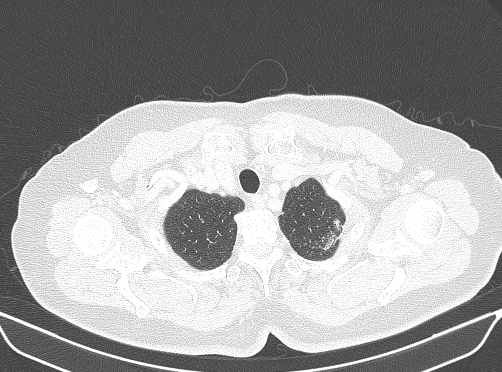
Thoracic CT, transverse slice at the level of the upper lung zones, lung window.
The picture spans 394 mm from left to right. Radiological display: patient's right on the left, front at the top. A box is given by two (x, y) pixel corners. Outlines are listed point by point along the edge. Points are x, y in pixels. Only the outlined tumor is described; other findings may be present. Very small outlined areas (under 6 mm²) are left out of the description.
FINDINGS: Two separate areas of tumor are outlined on this slice. The tumor lies within the upper left lung. Part 1 measures about 2.9 x 1.7 cm. Part 2 measures about 5 x 5 mm. Part 1. Its edge follows (333, 216) (340, 223) (337, 227) (339, 229) (337, 232) (339, 238) (336, 245) (333, 248) (315, 246) (313, 244) (315, 241) (317, 242) (321, 237) (327, 236) (329, 231) (332, 231) (331, 228) (336, 220) (333, 219). Part 2. Its bounding box is (326, 220)-(331, 225).
Conclusion: Concerning for primary lung cancer.